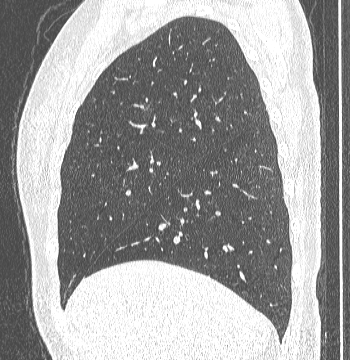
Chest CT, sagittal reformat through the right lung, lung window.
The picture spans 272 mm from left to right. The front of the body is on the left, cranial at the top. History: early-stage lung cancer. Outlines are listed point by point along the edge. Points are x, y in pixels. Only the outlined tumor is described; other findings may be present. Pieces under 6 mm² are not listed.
Description: Nodule in the right lung, surrounded by aerated lung, about 14 x 11 mm in this plane. Its edge follows 140,103 150,103 154,105 154,111 145,115 143,113 143,109 139,107.
Impression: This is the known early-stage lung cancer.